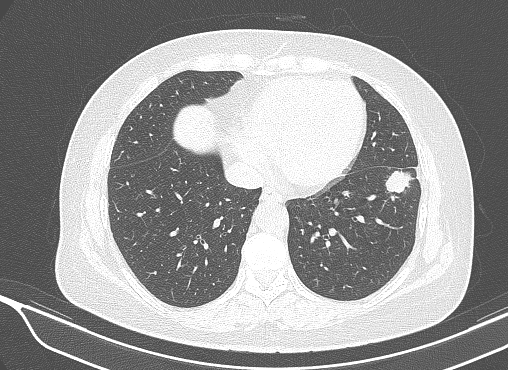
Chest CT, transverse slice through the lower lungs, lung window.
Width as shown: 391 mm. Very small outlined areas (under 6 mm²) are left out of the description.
Findings: This slice shows a solid nodule in the lower left lung, surrounded by aerated lung, about 21 by 17 mm.
Conclusion: Primary lung cancer should be considered.